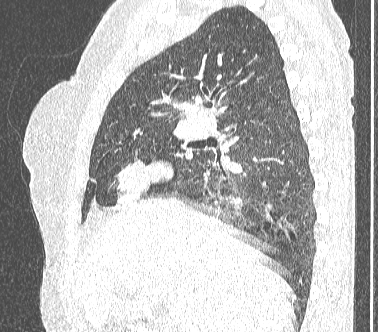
CT of the lungs, sagittal reconstruction of the right lung, lung window settings.
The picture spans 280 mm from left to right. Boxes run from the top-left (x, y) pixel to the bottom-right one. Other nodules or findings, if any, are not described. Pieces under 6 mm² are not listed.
Findings: There is a solid lesion in the right lung, anteriorly, measuring about 3.0 x 2.4 cm on this plane. It lies within (119, 159) to (148, 195).
IMPRESSION: Concerning for primary lung cancer.